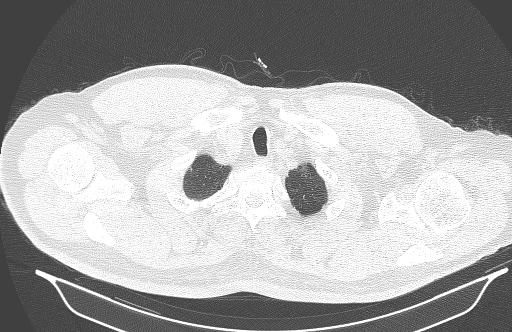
CT of the lungs, series of 5 axial images, cranial to caudal, lung window.
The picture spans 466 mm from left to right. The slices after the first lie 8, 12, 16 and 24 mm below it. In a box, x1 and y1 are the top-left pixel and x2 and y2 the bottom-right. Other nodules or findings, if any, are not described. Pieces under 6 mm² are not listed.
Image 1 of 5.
A nodule is seen within the upper left lung, with aerated lung around it; it measures about 12 x 11 mm here. The tumor is larger on the slices below. Position: x1=300 y1=167 x2=311 y2=178.
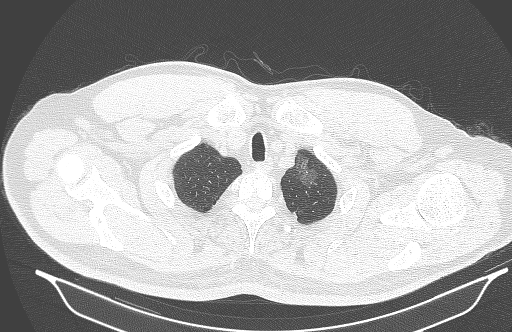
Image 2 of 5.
At this level it is about 26 x 18 mm. It lies within x1=294 y1=158 x2=318 y2=185.
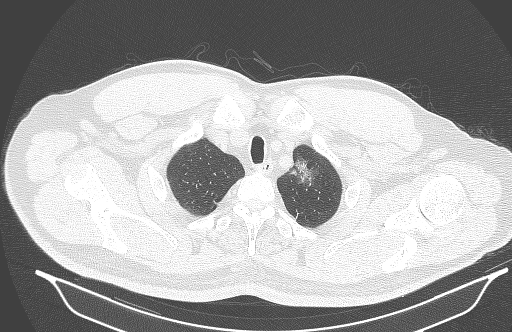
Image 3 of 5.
A nodule is seen within the upper left lung; it measures about 3.0 x 2.5 cm here. Its bounding box is x1=289 y1=156 x2=316 y2=187.
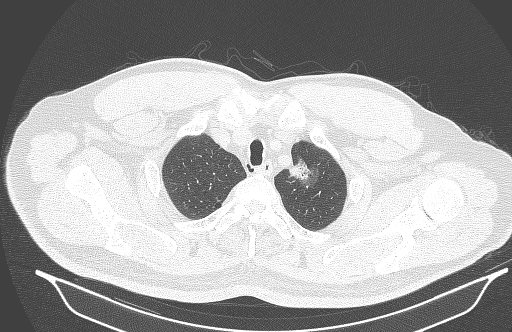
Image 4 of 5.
At this level it is about 2.8 x 2.8 cm. It lies within x1=289 y1=158 x2=318 y2=187.
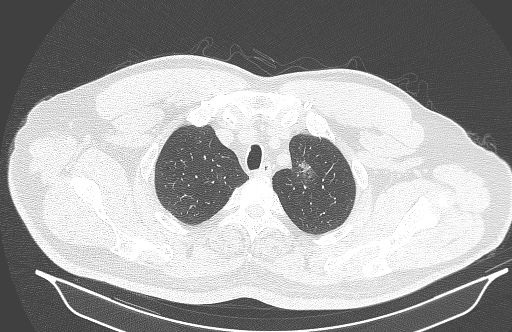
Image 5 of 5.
This slice shows a nodule within the upper left lung, with aerated lung around it, about 2.5 x 2.1 cm. Location on the image: x1=293 y1=160 x2=315 y2=185.
Summary: The nodule measures 28 x 28 mm at its widest and spans 33 mm craniocaudally. Suspicious for primary lung cancer.